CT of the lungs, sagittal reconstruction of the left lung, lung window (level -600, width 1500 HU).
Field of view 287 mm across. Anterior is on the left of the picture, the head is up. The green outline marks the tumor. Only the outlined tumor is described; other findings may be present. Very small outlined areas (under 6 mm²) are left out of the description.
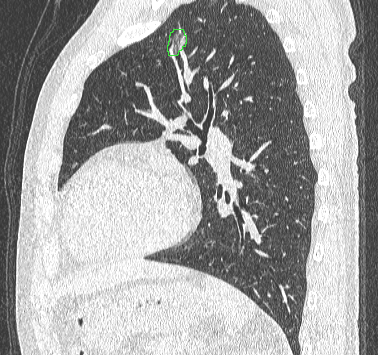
{"findings": "There is a nodule in the upper left lung, surrounded by aerated lung, toward the front, measuring about 2.2 x 1.4 cm on this plane.", "impression": "Primary lung cancer should be considered."}